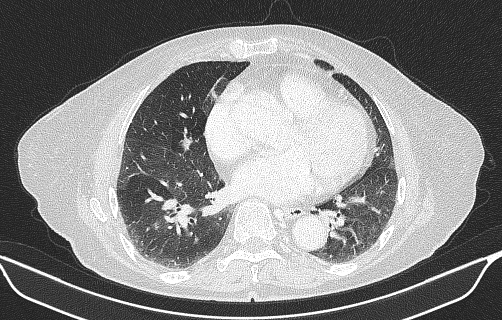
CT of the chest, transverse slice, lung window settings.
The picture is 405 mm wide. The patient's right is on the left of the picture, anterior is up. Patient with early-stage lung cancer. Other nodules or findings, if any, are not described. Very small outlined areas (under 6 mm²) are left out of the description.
Description: There is a nodule within the lower right lung, with aerated lung around it, measuring about 20 by 13 mm on this slice.
IMPRESSION: This is the known early-stage lung cancer.